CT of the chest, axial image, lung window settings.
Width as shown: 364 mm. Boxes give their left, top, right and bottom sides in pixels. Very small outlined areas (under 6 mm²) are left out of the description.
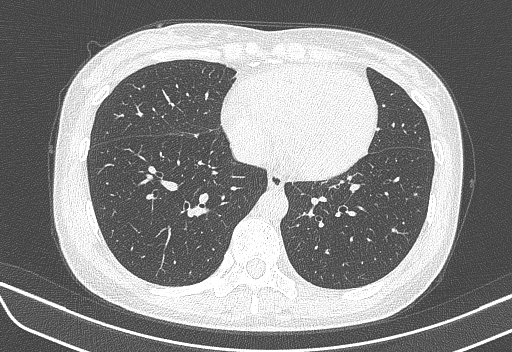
A nodule is seen within the left lung, with aerated lung around it, posteriorly; it measures about 5 x 5 mm here. This slice lies near the upper end of the tumor. Location on the image: left=392, top=229, right=397, bottom=234.